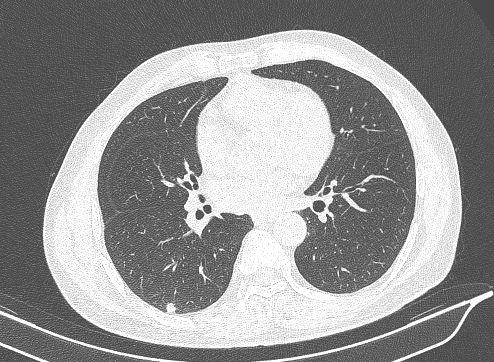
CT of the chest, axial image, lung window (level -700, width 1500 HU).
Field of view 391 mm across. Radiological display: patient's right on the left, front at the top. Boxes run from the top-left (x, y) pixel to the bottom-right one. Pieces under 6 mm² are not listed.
There is a solid nodule within the right lung, posteriorly, measuring about 11 by 10 mm on this slice. Location on the image: (165, 302) to (176, 313). Concerning for primary lung cancer.